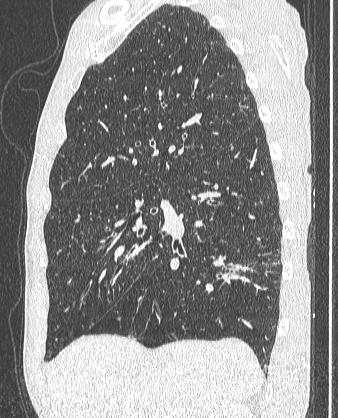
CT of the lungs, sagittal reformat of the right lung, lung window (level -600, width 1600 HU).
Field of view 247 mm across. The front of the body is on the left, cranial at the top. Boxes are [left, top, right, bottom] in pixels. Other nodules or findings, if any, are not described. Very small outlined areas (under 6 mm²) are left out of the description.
Findings: A lesion is seen within the lower right lung, with aerated lung around it, toward the back; it measures about 2.9 x 1.9 cm here. Position: [209, 256, 247, 282].
IMPRESSION: Suspicious for primary lung cancer.